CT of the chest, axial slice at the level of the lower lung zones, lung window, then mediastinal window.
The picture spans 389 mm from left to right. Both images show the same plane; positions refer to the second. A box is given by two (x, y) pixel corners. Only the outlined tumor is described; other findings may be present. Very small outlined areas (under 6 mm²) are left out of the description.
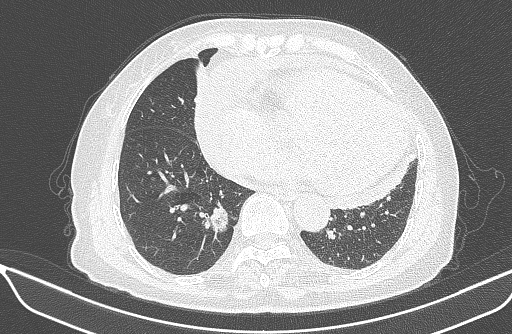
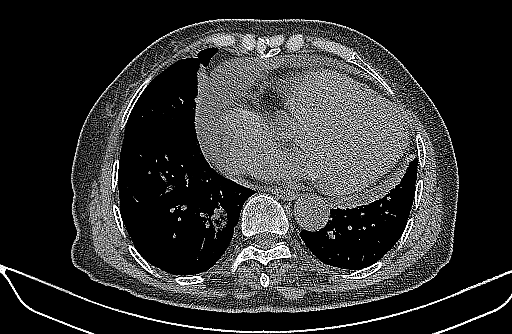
This slice shows a solid nodule in the lower right lung, toward the back, about 2.0 x 1.7 cm. Its bounding box is (207, 207)-(228, 232). Concerning for primary lung cancer.